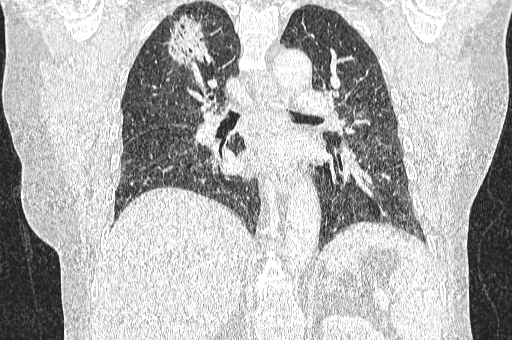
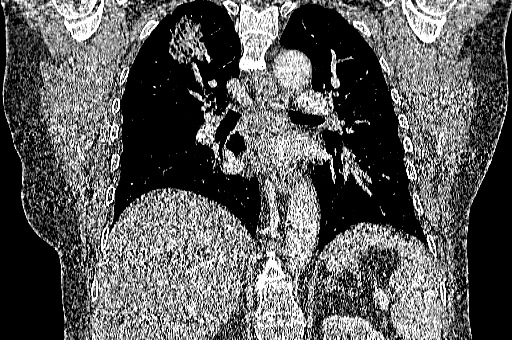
Chest CT, coronal reformatted image, lung window, then mediastinal window.
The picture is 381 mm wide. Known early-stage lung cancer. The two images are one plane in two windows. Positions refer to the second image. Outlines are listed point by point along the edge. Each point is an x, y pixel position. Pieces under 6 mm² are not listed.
FINDINGS: Solid mass in the upper right lung, surrounded by aerated lung, about 39 by 32 mm in this plane. Its outline runs through 182,16 189,16 190,19 194,20 195,24 200,24 202,30 208,34 204,43 207,50 207,58 202,59 200,62 186,62 184,57 178,61 169,51 169,36 172,31 173,20 180,19.
Summary: This is the known early-stage lung cancer.